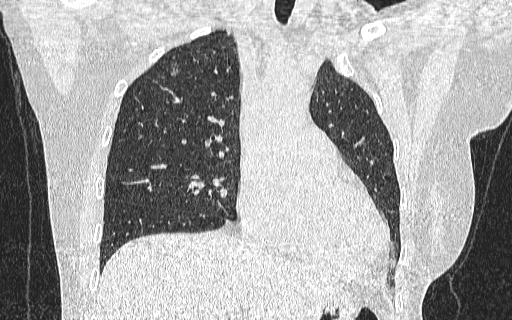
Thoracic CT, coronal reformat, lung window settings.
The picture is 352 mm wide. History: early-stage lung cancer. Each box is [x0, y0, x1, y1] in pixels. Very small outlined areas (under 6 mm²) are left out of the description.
{"findings": "There is a nodule within the upper right lung, with aerated lung around it, measuring about 12 by 9 mm on this plane.", "position": "It lies within [170, 61, 179, 76].", "impression": "This is the known early-stage lung cancer."}